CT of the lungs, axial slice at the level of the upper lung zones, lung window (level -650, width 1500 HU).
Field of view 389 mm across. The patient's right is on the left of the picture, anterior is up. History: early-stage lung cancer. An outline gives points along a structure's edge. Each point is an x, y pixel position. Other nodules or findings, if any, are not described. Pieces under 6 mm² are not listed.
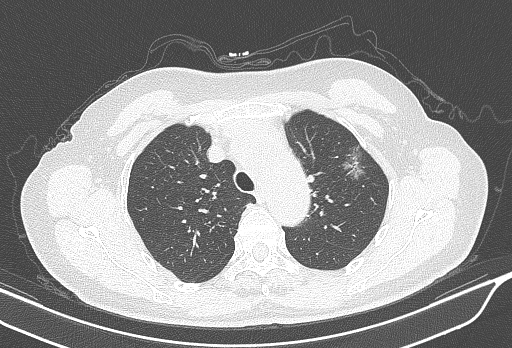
Description: A nodule is seen within the upper left lung, with aerated lung around it; it measures about 2.5 x 1.9 cm here. Outline: (350, 148) (358, 149) (362, 155) (361, 159) (363, 162) (362, 167) (365, 172) (364, 175) (362, 176) (359, 175) (357, 178) (354, 179) (351, 179) (342, 167) (343, 163) (348, 157) (347, 151).
Summary: In keeping with the known early-stage lung cancer.